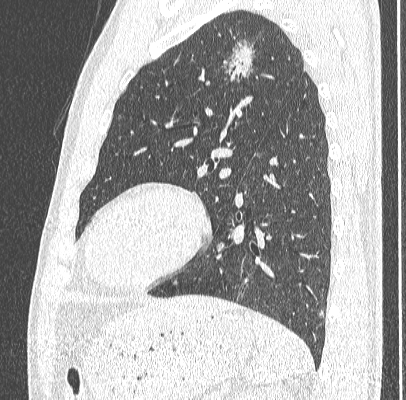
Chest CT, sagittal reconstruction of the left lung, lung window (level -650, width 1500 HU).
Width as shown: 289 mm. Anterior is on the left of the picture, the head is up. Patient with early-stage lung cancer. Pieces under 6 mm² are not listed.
This plane shows a nodule within the upper left lung, with aerated lung around it, about 3.4 x 2.2 cm. In keeping with the known early-stage lung cancer.